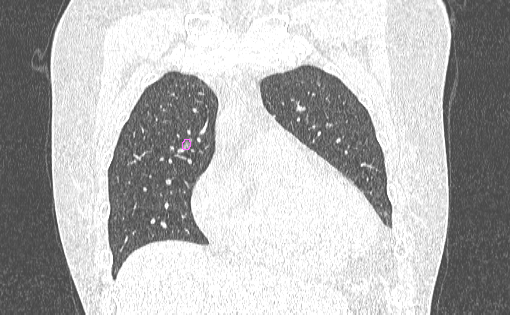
Thoracic CT, coronal reconstruction, lung window.
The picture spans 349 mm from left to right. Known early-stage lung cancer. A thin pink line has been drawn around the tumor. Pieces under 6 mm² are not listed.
Description: This plane shows a nodule within the mid right lung, with aerated lung around it, about 7 x 5 mm. This plane passes near the tumor's edge.